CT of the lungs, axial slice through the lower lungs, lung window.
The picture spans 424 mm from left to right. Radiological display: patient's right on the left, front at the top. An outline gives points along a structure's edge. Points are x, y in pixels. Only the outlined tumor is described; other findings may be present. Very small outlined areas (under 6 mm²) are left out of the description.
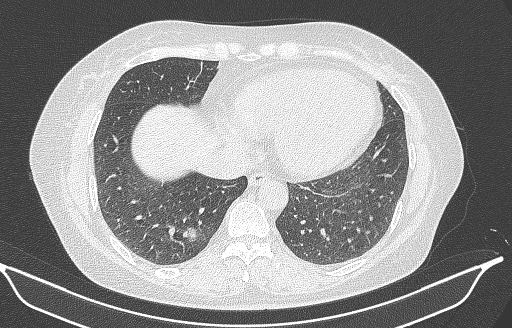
FINDINGS: This slice shows a nodule within the lower right lung, with aerated lung around it, posteriorly, about 17 x 14 mm. Its outline runs through 187,226 195,229 196,228 199,229 200,231 199,240 197,241 194,240 190,242 188,241 186,237 183,236 182,233 185,227.
IMPRESSION: Concerning for primary lung cancer.